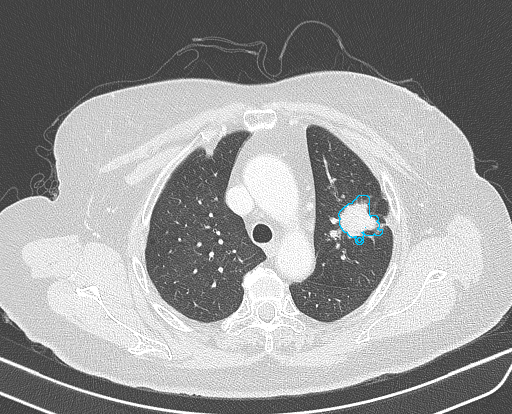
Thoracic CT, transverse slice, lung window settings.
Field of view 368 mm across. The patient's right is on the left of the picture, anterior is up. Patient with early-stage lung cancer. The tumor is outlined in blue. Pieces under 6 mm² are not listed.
Description: There is a solid mass within the upper left lung, with aerated lung around it, measuring about 34 x 31 mm on this slice.
IMPRESSION: This is the known early-stage lung cancer.